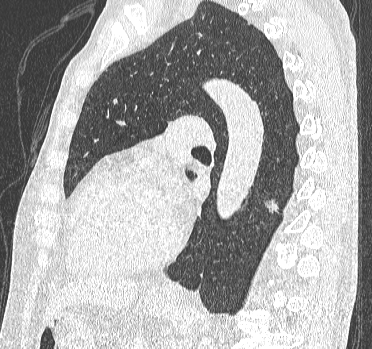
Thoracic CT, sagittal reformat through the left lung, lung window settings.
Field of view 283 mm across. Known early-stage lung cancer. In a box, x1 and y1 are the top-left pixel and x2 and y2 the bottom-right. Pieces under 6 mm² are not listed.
On this image: This plane shows a nodule in the lower left lung, posteriorly, about 1.3 x 1.2 cm. It lies within x1=264 y1=199 x2=278 y2=215.
Conclusion: This is the known early-stage lung cancer.